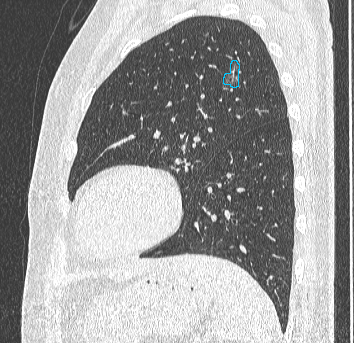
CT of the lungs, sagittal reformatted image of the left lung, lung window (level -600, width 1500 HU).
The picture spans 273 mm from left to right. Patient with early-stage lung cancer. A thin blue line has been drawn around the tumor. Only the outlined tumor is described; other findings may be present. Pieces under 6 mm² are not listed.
- Findings: Nodule within the upper left lung, with aerated lung around it, toward the back, about 2.0 x 1.1 cm in this plane.
- Impression: This is the known early-stage lung cancer.